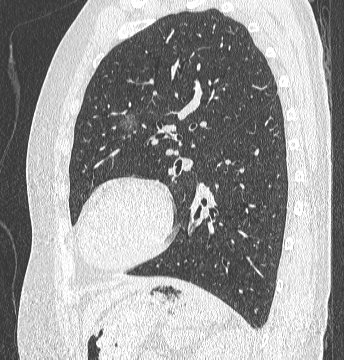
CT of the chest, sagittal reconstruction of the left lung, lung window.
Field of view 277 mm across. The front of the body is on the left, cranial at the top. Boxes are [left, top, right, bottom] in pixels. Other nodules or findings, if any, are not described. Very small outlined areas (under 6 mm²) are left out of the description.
There is a pure ground-glass nodule in the mid left lung, surrounded by aerated lung, toward the front, measuring about 19 x 16 mm on this plane. Position: [121, 114, 138, 135]. Primary lung cancer should be considered.